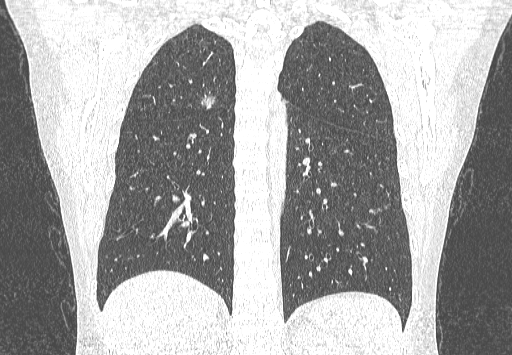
CT of the lungs, coronal reconstruction, lung window (level -700, width 1500 HU).
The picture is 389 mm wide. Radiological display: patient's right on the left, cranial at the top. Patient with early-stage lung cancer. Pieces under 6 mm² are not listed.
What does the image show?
Nodule in the right lung, surrounded by aerated lung, about 16 by 13 mm in this plane. This is the known early-stage lung cancer.